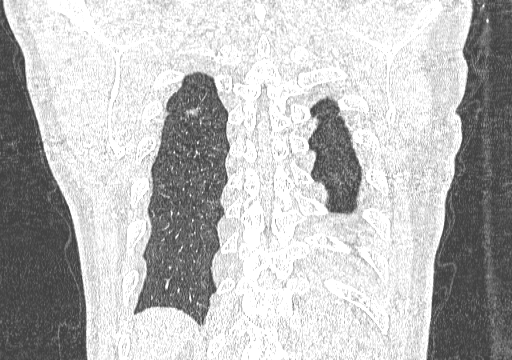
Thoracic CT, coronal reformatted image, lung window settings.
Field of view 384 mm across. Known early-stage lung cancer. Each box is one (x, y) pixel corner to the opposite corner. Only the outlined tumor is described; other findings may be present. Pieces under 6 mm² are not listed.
Description: Nodule in the right lung, surrounded by aerated lung, about 1.5 x 1.4 cm in this plane. Position: (185, 108) to (200, 122).
Impression: In keeping with the known early-stage lung cancer.